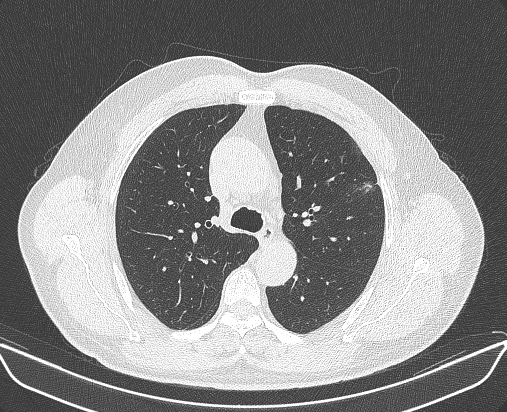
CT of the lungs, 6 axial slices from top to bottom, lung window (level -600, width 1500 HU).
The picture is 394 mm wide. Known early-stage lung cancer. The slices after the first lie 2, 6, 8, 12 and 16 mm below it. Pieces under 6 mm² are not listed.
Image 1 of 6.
There is a lesion within the left lung, with aerated lung around it, measuring about 2.0 x 1.3 cm on this slice. The tumor is larger on the slices below.
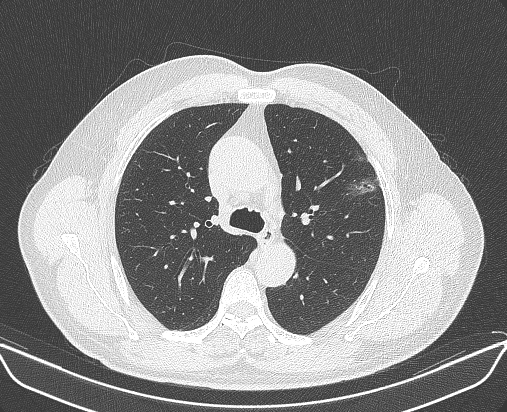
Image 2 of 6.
The lesion measures about 25 x 20 mm here.
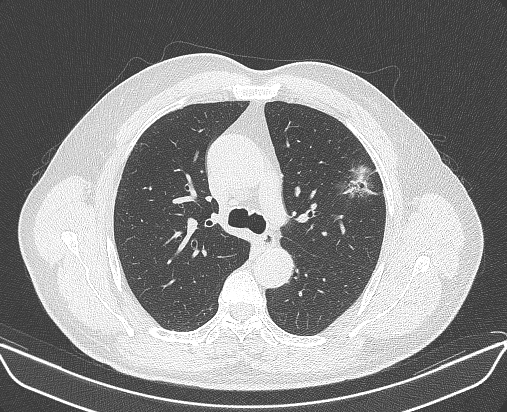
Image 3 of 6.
At this level it is about 31 by 29 mm.
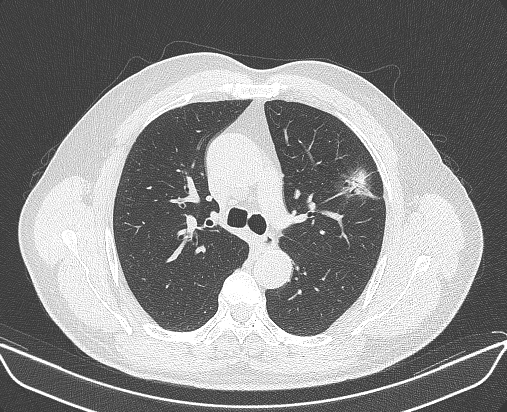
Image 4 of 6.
At this level it is about 30 x 27 mm.
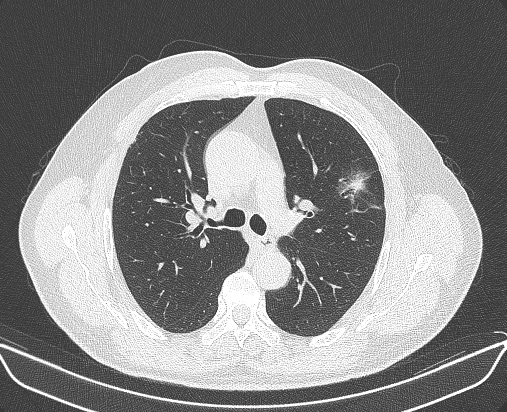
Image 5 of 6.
It measures about 30 by 26 mm on this slice.
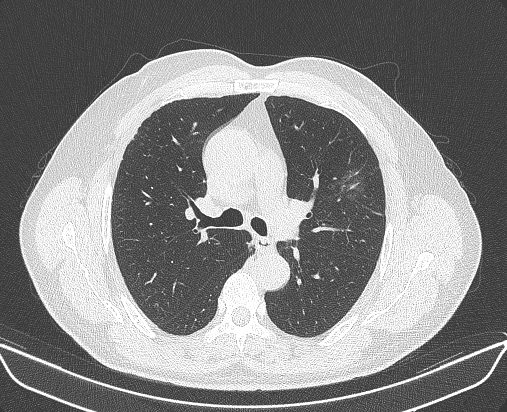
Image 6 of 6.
It measures about 27 x 21 mm on this slice.
Conclusion: The mass measures 30 by 27 mm at its widest and spans 20 mm craniocaudally. This is the known early-stage lung cancer.